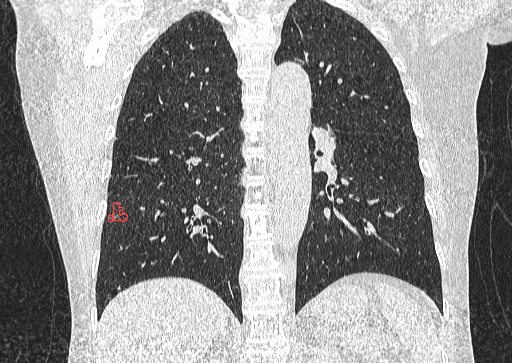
CT of the lungs, coronal reconstruction, lung window (level -500, width 1400 HU).
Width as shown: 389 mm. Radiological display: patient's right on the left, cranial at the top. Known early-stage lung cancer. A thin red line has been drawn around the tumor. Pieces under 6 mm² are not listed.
{"findings": "Two separate areas of tumor are outlined on this plane. The tumor lies within the lower right lung, with aerated lung around it. Part 1 measures about 15 by 9 mm. Part 2 measures about 4 by 4 mm. This plane passes near the tumor's edge."}